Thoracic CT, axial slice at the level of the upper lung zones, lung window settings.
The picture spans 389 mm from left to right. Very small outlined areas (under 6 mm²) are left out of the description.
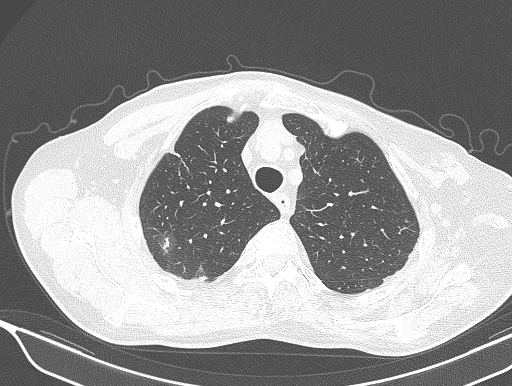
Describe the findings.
A nodule is seen within the upper right lung, with aerated lung around it, toward the back; it measures about 18 by 15 mm here. Suspicious for primary lung cancer.